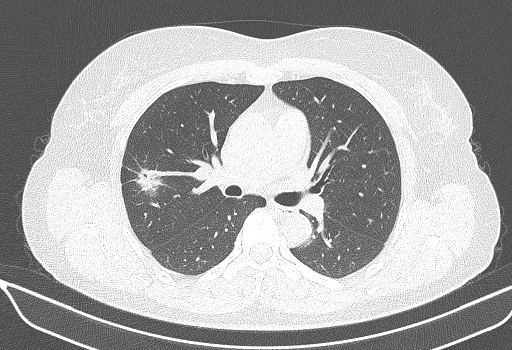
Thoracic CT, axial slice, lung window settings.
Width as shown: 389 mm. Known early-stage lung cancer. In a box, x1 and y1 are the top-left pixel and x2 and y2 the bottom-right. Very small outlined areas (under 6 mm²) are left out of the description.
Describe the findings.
This slice shows a nodule within the mid right lung, with aerated lung around it, about 25 by 21 mm. In keeping with the known early-stage lung cancer.
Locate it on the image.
Position: x1=132 y1=168 x2=162 y2=195.